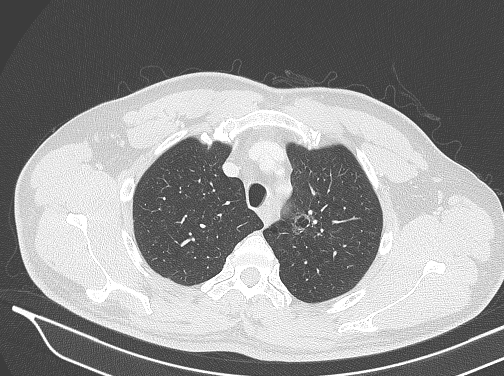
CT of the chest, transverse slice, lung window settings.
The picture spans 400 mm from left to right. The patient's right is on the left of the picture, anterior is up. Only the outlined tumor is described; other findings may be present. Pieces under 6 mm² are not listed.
There is a lesion in the upper left lung, measuring about 23 by 17 mm on this slice. Suspicious for primary lung cancer.